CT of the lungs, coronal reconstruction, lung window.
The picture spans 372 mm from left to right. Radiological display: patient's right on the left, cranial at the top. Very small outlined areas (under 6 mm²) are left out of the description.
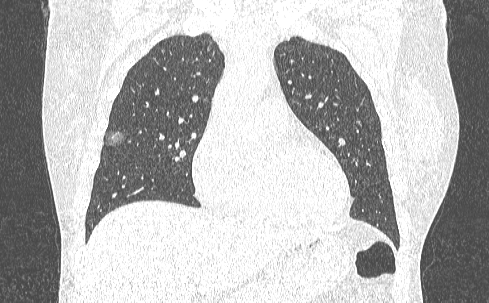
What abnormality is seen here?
Nodule in the mid right lung, about 16 x 16 mm in this plane. Primary lung cancer should be considered.